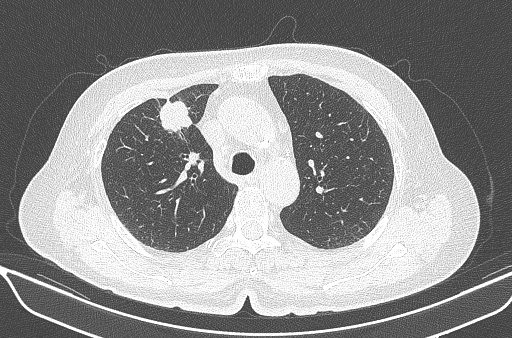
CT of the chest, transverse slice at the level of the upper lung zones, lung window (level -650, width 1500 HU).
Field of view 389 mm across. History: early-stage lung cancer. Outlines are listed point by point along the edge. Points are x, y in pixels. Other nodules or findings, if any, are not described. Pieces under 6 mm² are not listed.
- Findings: There is a solid nodule within the upper right lung, with aerated lung around it, anteriorly, measuring about 28 by 27 mm on this slice.
- Position: Its outline runs through 174,101 184,102 186,104 186,108 188,110 188,117 191,120 190,126 188,128 185,128 183,126 173,132 166,130 163,131 162,130 164,128 162,126 162,121 159,111 166,102.
- Impression: In keeping with the known early-stage lung cancer.